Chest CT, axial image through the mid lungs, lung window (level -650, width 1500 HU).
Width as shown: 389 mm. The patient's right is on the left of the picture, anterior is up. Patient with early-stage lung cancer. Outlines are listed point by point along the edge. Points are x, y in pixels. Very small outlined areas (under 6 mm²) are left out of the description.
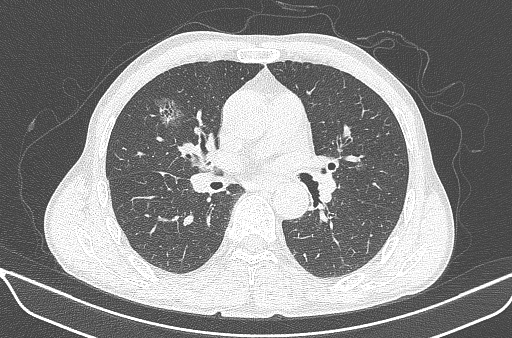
Description: A lesion is seen within the mid right lung, with aerated lung around it, toward the front; it measures about 27 by 20 mm here. Outline: 161,98 165,100 170,99 180,105 181,112 184,115 183,120 180,124 167,127 156,117 156,114 159,110 155,102 156,100.
IMPRESSION: This is the known early-stage lung cancer.